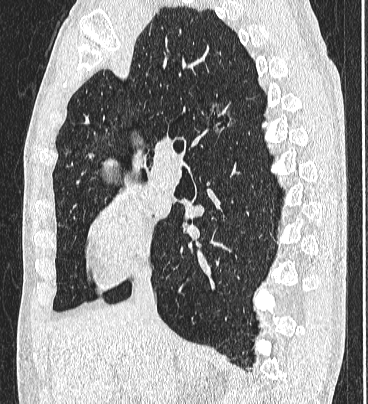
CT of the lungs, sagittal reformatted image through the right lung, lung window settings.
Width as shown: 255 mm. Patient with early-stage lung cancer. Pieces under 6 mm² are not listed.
FINDINGS: This plane shows a nodule in the right lung, about 24 x 20 mm.
Summary: This is the known early-stage lung cancer.